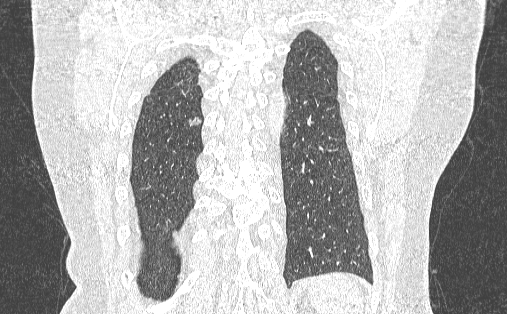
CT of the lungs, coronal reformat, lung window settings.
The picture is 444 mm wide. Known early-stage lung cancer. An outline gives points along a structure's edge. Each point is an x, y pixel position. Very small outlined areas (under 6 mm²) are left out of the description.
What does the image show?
This plane shows a nodule within the mid right lung, about 12 x 11 mm. In keeping with the known early-stage lung cancer.
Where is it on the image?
Its edge follows 194,115 197,115 201,119 200,124 198,126 195,125 193,126 189,124 189,119 193,117.